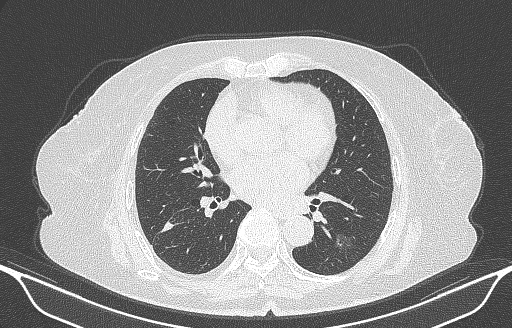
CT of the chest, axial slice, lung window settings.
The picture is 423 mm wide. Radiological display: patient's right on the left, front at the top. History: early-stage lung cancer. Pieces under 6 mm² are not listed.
{"findings": "A nodule is seen within the mid left lung, with aerated lung around it, toward the back; it measures about 1.9 x 1.5 cm here.", "impression": "This is the known early-stage lung cancer."}